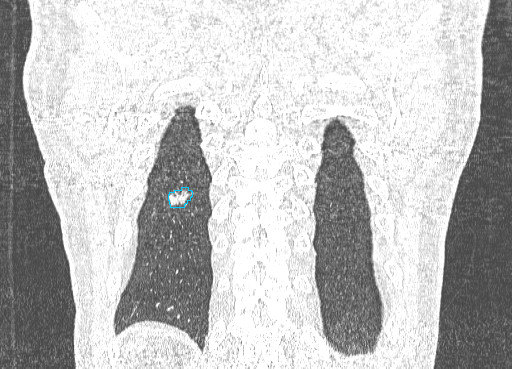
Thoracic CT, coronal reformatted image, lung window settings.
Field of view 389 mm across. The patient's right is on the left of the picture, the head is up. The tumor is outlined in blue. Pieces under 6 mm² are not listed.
FINDINGS: A nodule is seen within the right lung, with aerated lung around it; it measures about 1.9 x 1.4 cm here.
Summary: Concerning for primary lung cancer.